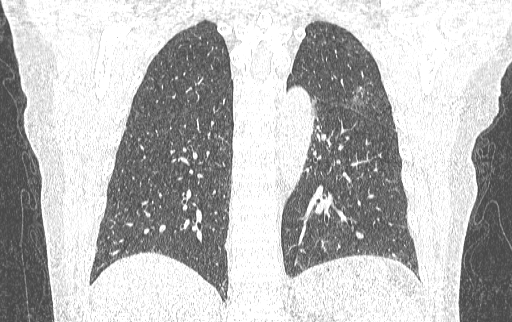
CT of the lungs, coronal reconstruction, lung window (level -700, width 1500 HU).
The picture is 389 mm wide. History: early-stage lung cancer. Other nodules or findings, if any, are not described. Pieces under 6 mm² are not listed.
A nodule is seen within the left lung, with aerated lung around it; it measures about 19 by 15 mm here. In keeping with the known early-stage lung cancer.